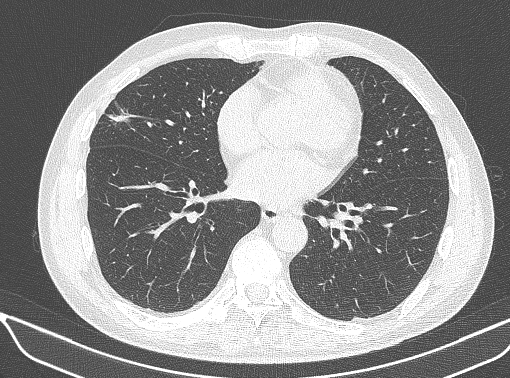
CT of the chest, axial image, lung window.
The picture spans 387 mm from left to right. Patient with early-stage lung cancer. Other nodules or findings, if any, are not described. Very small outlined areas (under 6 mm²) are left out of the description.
FINDINGS: There is a solid nodule in the right lung, surrounded by aerated lung, anteriorly, measuring about 1.8 x 1.5 cm on this slice.
Summary: This is the known early-stage lung cancer.